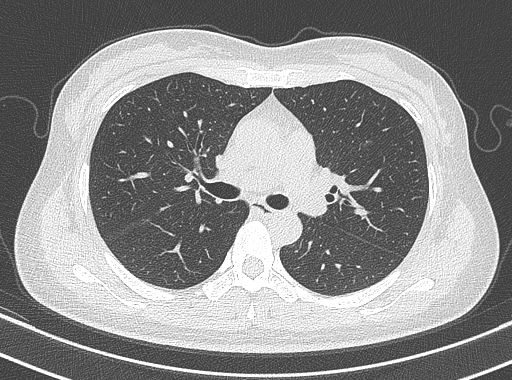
CT of the chest, axial image through the mid lungs, lung window.
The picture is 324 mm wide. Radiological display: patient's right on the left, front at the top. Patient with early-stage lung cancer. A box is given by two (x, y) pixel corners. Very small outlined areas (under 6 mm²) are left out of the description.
Nodule within the mid left lung, with aerated lung around it, about 8 by 7 mm in this plane. This slice lies near the lower end of the tumor. It lies within (360, 141)-(371, 151).